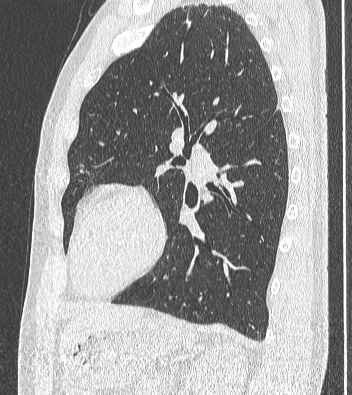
Thoracic CT, sagittal reformat through the left lung, lung window settings.
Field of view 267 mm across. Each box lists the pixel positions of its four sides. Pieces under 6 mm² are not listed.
Description: Nodule in the mid left lung, surrounded by aerated lung, anteriorly, about 7 by 7 mm in this plane. This plane passes near the tumor's edge. Its bounding box is left=79, top=167, right=86, bottom=174.